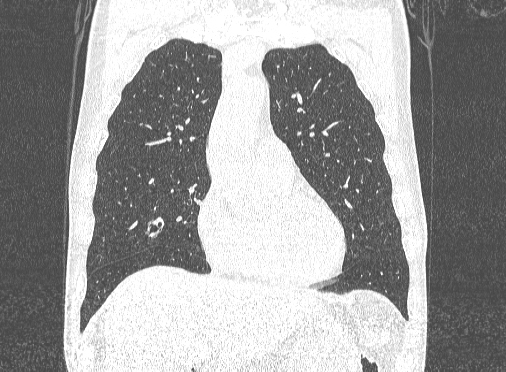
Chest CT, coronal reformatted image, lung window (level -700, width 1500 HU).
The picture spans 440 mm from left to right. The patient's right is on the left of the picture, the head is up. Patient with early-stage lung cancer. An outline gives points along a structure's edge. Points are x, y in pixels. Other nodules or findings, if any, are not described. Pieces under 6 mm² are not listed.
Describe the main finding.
A nodule is seen in the lower right lung, surrounded by aerated lung; it measures about 22 x 17 mm here. In keeping with the known early-stage lung cancer.
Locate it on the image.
Its outline runs through 152,216 160,216 164,224 163,233 154,237 147,236 146,231 147,223 149,223 151,221.